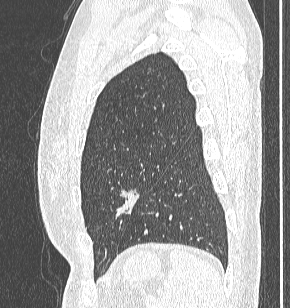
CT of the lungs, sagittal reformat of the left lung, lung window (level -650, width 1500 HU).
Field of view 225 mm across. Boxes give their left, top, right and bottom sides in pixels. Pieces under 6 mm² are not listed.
Findings: This plane shows a nodule within the lower left lung, with aerated lung around it, about 22 x 18 mm. Location on the image: left=117, top=190, right=138, bottom=212.
Conclusion: Suspicious for primary lung cancer.